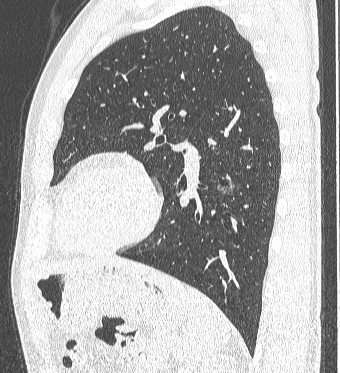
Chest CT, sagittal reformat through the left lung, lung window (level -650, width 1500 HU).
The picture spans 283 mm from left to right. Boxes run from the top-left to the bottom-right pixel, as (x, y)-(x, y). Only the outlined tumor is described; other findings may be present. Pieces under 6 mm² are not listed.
FINDINGS: Nodule in the mid left lung, surrounded by aerated lung, posteriorly, about 20 x 16 mm in this plane. Its bounding box is (216, 178)-(235, 194).
Impression: Primary lung cancer should be considered.